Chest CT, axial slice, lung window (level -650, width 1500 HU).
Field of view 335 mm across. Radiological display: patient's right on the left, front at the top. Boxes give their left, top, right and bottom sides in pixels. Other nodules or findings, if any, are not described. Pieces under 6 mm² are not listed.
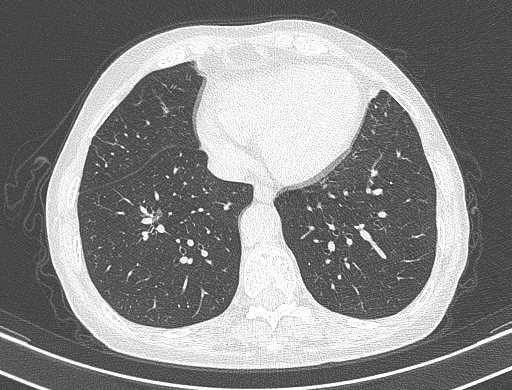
FINDINGS: This slice shows a nodule in the lower right lung, surrounded by aerated lung, about 16 x 14 mm. Location on the image: left=140, top=206, right=161, bottom=226.
Conclusion: Suspicious for primary lung cancer.